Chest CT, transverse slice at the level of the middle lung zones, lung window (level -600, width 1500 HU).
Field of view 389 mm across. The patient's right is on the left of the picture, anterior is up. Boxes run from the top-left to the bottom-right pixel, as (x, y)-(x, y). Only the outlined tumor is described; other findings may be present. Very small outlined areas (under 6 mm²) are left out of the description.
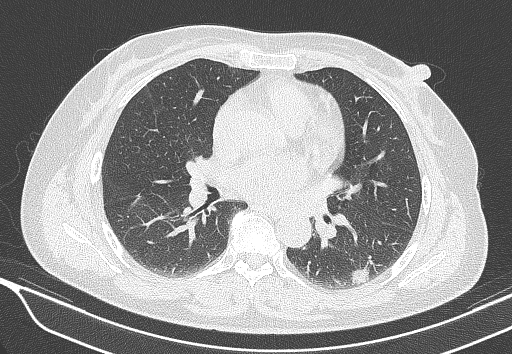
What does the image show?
This slice shows a solid nodule in the mid left lung, posteriorly, about 17 x 13 mm. Primary lung cancer should be considered.
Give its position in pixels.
It lies within (351, 266)-(370, 284).